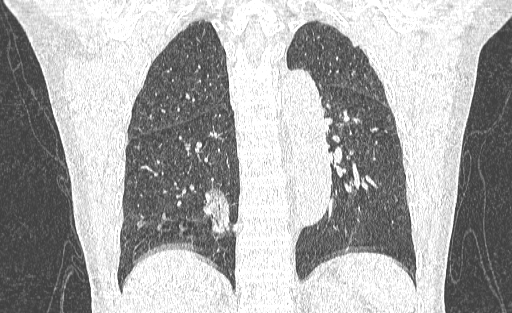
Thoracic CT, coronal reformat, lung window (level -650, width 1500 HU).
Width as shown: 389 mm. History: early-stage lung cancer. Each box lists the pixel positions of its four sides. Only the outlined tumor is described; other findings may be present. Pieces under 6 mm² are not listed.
{"findings": "A solid nodule is seen within the lower right lung; it measures about 3.9 x 1.7 cm here.", "position": "left=206, top=187, right=229, bottom=236.", "impression": "This is the known early-stage lung cancer."}